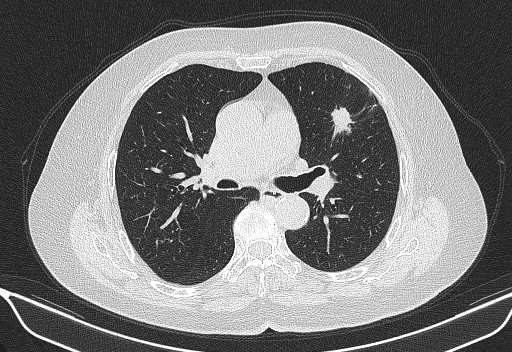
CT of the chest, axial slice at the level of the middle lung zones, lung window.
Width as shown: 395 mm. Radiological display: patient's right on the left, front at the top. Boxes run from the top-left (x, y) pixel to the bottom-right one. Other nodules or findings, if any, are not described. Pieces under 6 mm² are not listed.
FINDINGS: Solid nodule within the mid left lung, with aerated lung around it, anteriorly, about 2.3 x 1.9 cm in this plane. Location on the image: (331, 107) to (353, 135).
IMPRESSION: Concerning for primary lung cancer.